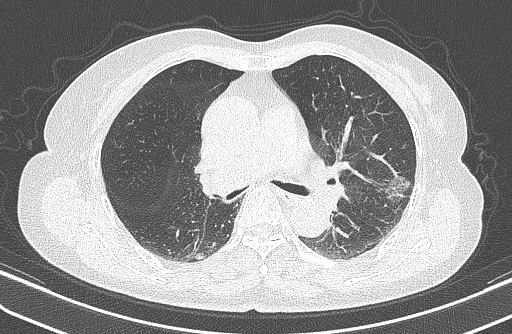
CT of the lungs, transverse slice through the mid lungs, lung window settings.
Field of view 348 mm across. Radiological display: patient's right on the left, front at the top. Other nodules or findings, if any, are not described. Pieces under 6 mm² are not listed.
Description: A nodule is seen in the mid left lung; it measures about 2.0 x 1.7 cm here.
IMPRESSION: Concerning for primary lung cancer.